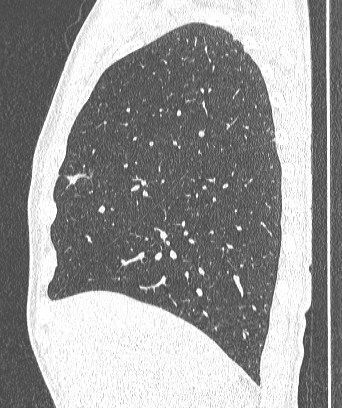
Chest CT, sagittal reconstruction of the right lung, lung window settings.
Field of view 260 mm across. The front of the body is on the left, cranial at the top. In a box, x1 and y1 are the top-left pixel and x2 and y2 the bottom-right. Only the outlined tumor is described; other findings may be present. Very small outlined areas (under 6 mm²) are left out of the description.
Description: A nodule is seen within the mid right lung, with aerated lung around it, anteriorly; it measures about 23 by 12 mm here. Its bounding box is x1=66 y1=167 x2=94 y2=185.
Summary: Primary lung cancer should be considered.